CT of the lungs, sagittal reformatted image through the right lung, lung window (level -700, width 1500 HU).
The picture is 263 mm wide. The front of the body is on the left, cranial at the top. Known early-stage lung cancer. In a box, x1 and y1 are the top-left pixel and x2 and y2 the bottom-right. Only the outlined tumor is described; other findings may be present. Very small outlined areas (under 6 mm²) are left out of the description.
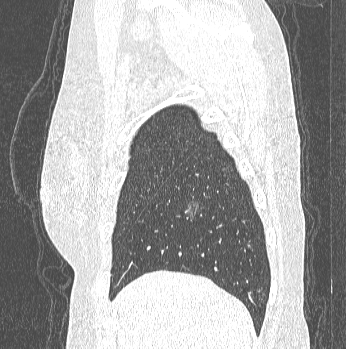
On this image: Nodule within the lower right lung, with aerated lung around it, about 15 x 10 mm in this plane. Position: x1=188 y1=201 x2=198 y2=219.
Conclusion: This is the known early-stage lung cancer.